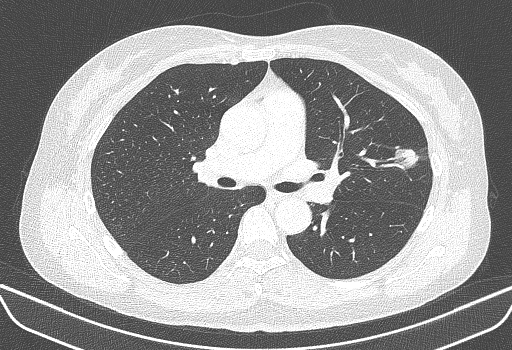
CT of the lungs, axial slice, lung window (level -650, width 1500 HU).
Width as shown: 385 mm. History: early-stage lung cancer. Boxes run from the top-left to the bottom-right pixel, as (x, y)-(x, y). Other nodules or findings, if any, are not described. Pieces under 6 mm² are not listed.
FINDINGS: This slice shows a solid nodule in the mid left lung, surrounded by aerated lung, about 21 by 20 mm. Position: (392, 148)-(418, 171).
Impression: This is the known early-stage lung cancer.